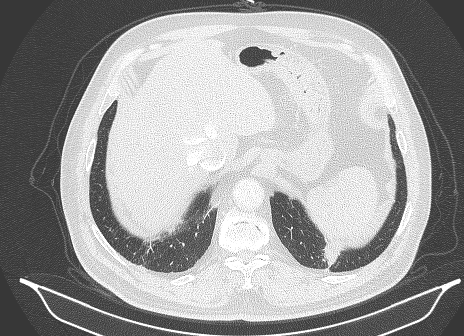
Chest CT, axial image through the lower lungs, lung window settings.
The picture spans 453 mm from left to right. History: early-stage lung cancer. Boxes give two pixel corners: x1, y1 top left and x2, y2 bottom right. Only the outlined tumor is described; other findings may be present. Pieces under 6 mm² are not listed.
{"findings": "There is a lesion in the lower left lung, posteriorly, measuring about 2.4 x 2.1 cm on this slice.", "position": "x1=320 y1=243 x2=342 y2=265.", "impression": "This is the known early-stage lung cancer."}